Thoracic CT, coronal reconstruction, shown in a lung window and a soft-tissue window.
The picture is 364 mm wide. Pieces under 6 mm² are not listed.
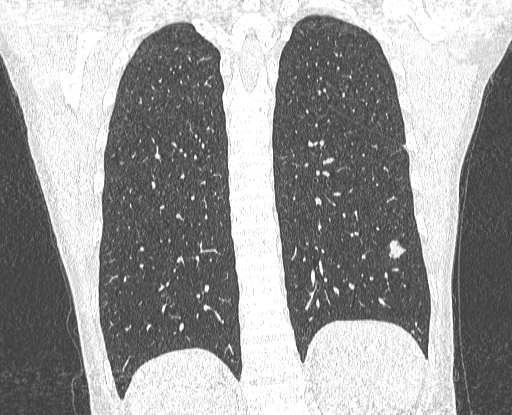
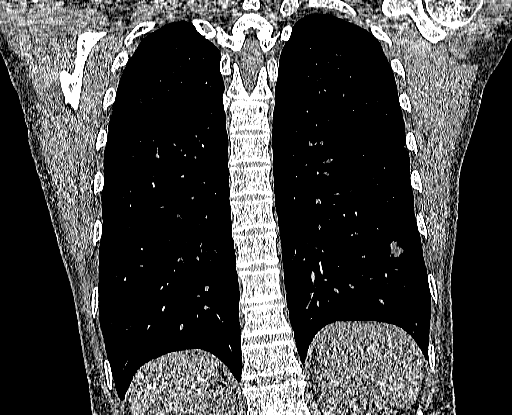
FINDINGS: This plane shows a solid nodule in the lower left lung, surrounded by aerated lung, about 17 by 12 mm.
Summary: Concerning for primary lung cancer.